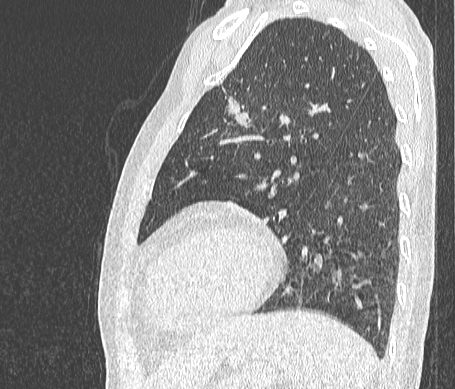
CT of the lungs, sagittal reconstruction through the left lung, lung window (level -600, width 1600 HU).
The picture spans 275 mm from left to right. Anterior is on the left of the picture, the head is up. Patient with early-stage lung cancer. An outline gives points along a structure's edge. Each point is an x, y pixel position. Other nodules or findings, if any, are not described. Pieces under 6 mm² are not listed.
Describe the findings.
This plane shows a nodule in the left lung, surrounded by aerated lung, about 22 x 15 mm. This is the known early-stage lung cancer.
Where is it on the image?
Its edge follows (229, 98) (232, 98) (238, 103) (242, 114) (244, 113) (245, 109) (248, 111) (251, 119) (250, 127) (242, 127) (236, 122) (233, 125) (228, 123) (230, 116) (226, 112) (226, 108) (229, 105).